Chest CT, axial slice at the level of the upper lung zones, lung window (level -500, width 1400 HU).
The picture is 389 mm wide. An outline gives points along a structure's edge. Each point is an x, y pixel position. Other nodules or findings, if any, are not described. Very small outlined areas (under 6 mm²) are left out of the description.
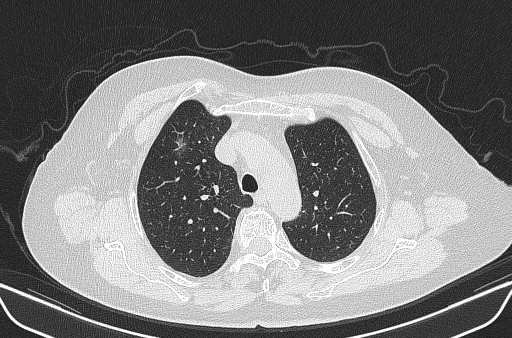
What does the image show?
Nodule in the upper right lung, surrounded by aerated lung, anteriorly, about 1.4 x 1.3 cm in this plane. Concerning for primary lung cancer.
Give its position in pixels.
Outline: 181,136 188,142 189,147 185,153 176,153 174,149 175,140.